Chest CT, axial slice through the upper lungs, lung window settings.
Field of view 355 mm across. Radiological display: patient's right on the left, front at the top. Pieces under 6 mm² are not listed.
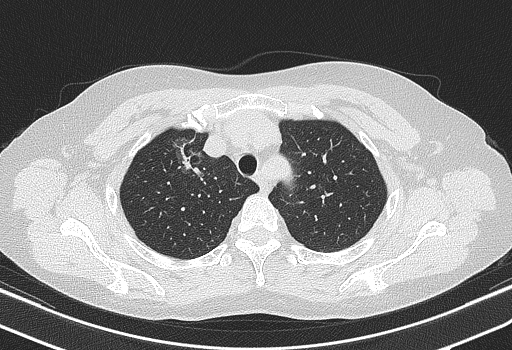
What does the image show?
There is a nodule in the upper right lung, surrounded by aerated lung, toward the front, measuring about 2.4 x 1.5 cm on this slice. Primary lung cancer should be considered.